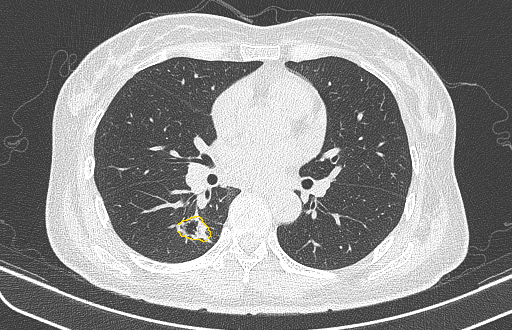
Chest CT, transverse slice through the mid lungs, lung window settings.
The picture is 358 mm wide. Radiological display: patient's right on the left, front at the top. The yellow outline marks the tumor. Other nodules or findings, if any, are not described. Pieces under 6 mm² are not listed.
Findings: There is a nodule within the mid right lung, posteriorly, measuring about 2.4 x 1.6 cm on this slice.
Summary: Primary lung cancer should be considered.